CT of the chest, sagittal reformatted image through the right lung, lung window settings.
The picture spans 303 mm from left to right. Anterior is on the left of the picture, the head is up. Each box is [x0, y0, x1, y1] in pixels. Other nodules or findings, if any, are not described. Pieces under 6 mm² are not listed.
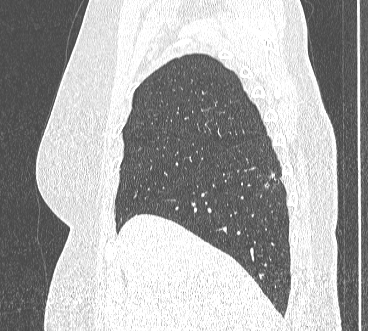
Nodule within the right lung, with aerated lung around it, toward the back, about 14 by 9 mm in this plane. Its bounding box is [265, 173, 276, 188]. Suspicious for primary lung cancer.